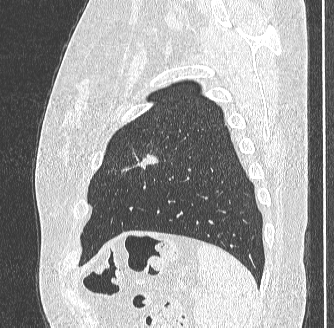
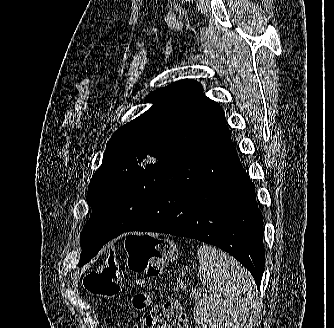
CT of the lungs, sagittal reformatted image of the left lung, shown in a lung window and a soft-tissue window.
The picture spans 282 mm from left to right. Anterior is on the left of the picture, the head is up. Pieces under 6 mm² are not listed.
FINDINGS: This plane shows a solid nodule in the mid left lung, surrounded by aerated lung, about 16 by 14 mm.
Conclusion: Suspicious for primary lung cancer.